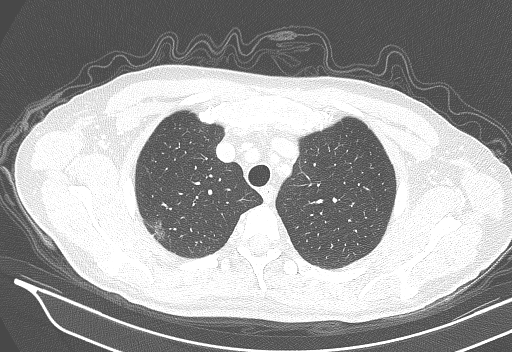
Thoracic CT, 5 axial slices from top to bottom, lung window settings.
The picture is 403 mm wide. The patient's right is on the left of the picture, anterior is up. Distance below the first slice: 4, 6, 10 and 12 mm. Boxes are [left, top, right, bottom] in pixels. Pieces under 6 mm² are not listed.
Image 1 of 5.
Nodule within the upper right lung, with aerated lung around it, posteriorly, about 15 x 13 mm in this plane. It lies within [153, 219, 167, 236].
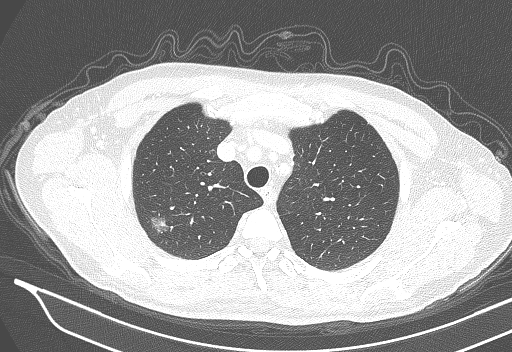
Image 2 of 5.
At this level it is about 18 x 15 mm.
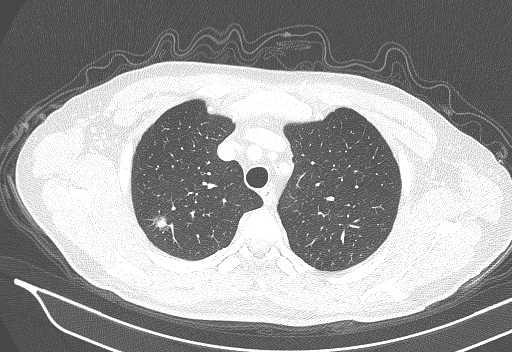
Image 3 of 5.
The nodule measures about 17 x 14 mm here.
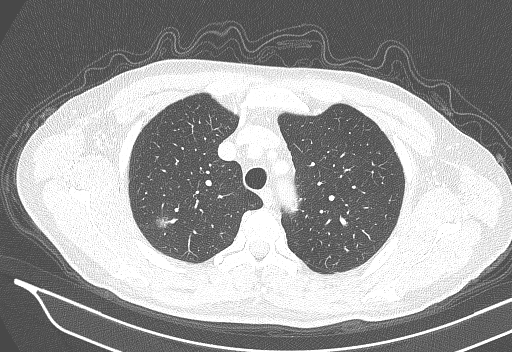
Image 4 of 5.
At this level it is about 1.5 x 1.3 cm.
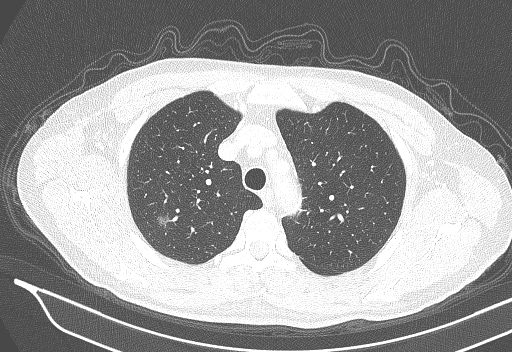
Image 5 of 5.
At this level it is about 12 by 12 mm. Position: [157, 214, 170, 228].
Summary: The nodule measures 1.8 x 1.5 cm at its widest and spans 16 mm craniocaudally. Suspicious for primary lung cancer.